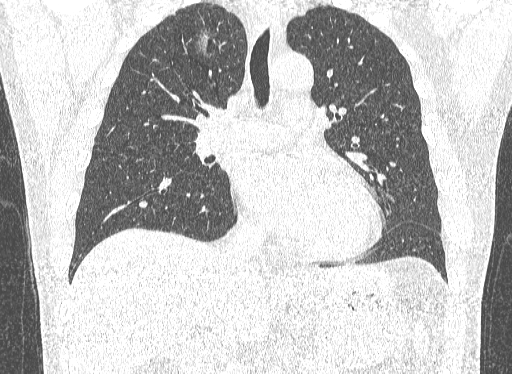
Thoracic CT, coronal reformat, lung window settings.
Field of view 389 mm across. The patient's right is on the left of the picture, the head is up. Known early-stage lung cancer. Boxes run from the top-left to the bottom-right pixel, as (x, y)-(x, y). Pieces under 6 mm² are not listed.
Description: Two separate areas of tumor are outlined on this plane. The tumor lies in the upper right lung, surrounded by aerated lung. Part 1 measures about 2.2 x 1.3 cm. Part 2 measures about 5 by 3 mm. Part 1. Its bounding box is (195, 26)-(212, 53). Part 2. Position: (211, 47)-(214, 53).
Impression: This is the known early-stage lung cancer.